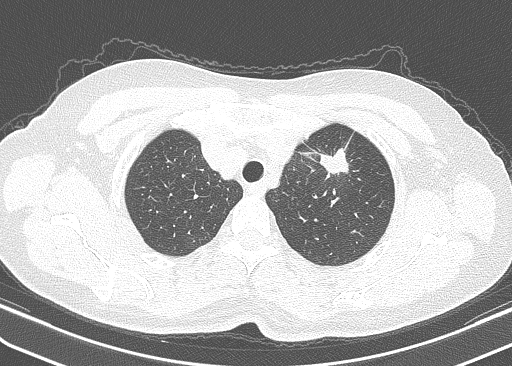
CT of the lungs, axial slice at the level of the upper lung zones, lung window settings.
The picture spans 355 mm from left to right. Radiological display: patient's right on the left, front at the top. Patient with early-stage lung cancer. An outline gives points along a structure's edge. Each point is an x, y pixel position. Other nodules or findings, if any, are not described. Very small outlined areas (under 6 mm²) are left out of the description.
Solid nodule within the upper left lung, with aerated lung around it, anteriorly, about 23 x 23 mm in this plane. Its outline runs through 341,148 345,151 344,154 347,159 346,163 349,166 349,170 348,172 342,174 335,172 333,175 328,177 325,174 327,170 319,164 320,156 321,154 324,154 330,157. This is the known early-stage lung cancer.